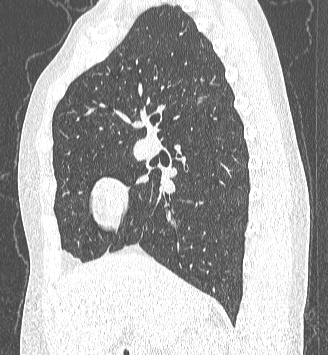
CT of the chest, sagittal reformatted image of the right lung, lung window settings.
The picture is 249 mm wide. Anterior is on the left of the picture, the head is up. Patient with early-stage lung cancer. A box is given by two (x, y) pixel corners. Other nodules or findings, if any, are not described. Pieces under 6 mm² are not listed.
- Findings: This plane shows a nodule in the right lung, posteriorly, about 13 x 10 mm. This plane passes near the tumor's edge.
- Position: (189, 97)-(203, 107).